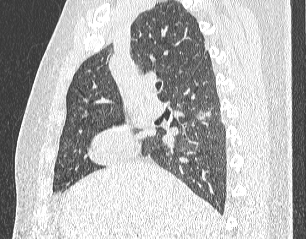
CT of the chest, sagittal reconstruction through the right lung, lung window (level -600, width 1500 HU).
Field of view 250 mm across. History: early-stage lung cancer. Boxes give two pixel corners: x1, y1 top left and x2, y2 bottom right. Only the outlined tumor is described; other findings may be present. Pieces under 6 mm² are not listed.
- Findings: A solid nodule is seen within the mid right lung, toward the back; it measures about 13 by 10 mm here.
- Position: x1=195 y1=109 x2=209 y2=120.
- Impression: In keeping with the known early-stage lung cancer.